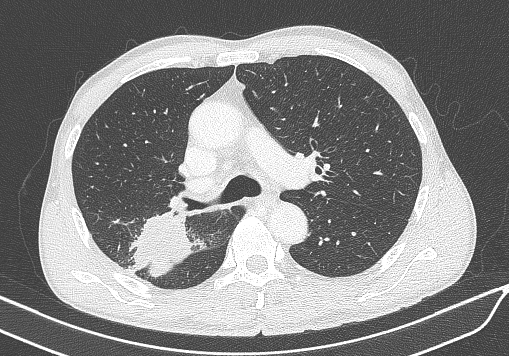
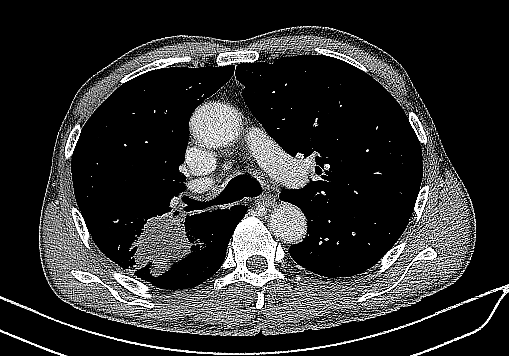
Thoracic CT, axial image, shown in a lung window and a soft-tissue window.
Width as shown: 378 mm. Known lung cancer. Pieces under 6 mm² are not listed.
FINDINGS: This slice shows a solid mass within the mid right lung, posteriorly, about 53 x 47 mm. It has a median attenuation of about 25 HU.
Summary: This is the known lung cancer.